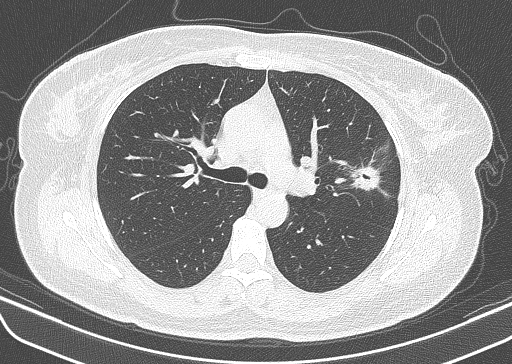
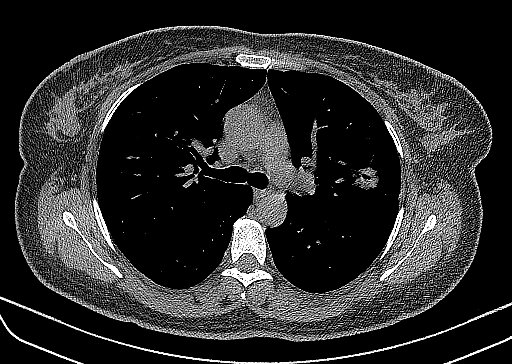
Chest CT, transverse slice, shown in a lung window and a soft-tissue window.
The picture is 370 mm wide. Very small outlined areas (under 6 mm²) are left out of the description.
{"findings": "There is a nodule within the left lung, with aerated lung around it, measuring about 2.3 x 2.1 cm on this slice.", "impression": "Concerning for primary lung cancer."}